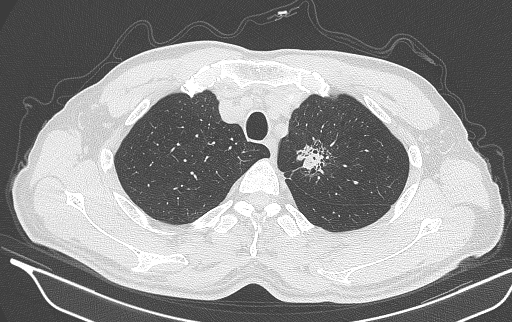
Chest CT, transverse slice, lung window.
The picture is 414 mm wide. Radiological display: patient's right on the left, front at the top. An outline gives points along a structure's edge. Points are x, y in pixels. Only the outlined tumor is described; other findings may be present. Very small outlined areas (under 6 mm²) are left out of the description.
Findings: This slice shows a mass in the upper left lung, about 30 by 28 mm. Outline: 316,140 323,142 325,144 325,149 329,150 331,152 331,160 328,164 322,165 324,171 319,176 315,174 310,175 302,168 301,166 302,163 297,158 300,147 309,146.
Conclusion: Suspicious for primary lung cancer.